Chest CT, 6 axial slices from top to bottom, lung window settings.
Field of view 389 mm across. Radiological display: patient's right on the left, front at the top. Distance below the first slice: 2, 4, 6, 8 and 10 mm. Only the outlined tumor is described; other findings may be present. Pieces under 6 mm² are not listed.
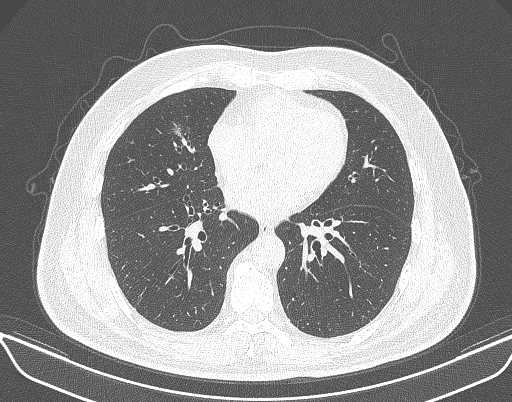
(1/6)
There is a nodule within the right lung, with aerated lung around it, anteriorly, measuring about 19 by 15 mm on this slice.
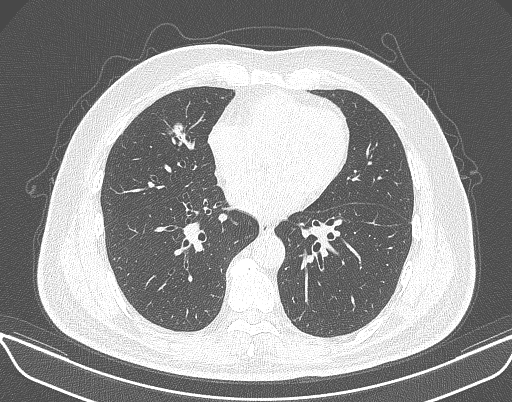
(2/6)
At this level it is about 2.1 x 1.8 cm.
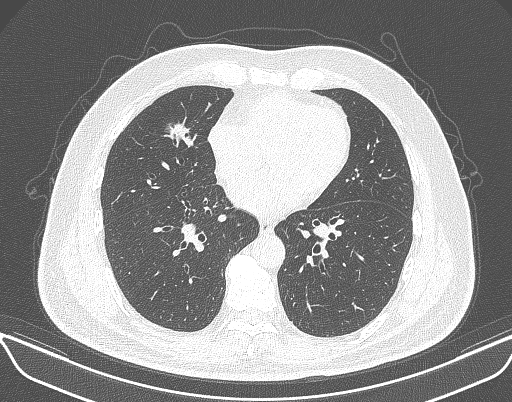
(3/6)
The nodule measures about 2.2 x 1.8 cm here.
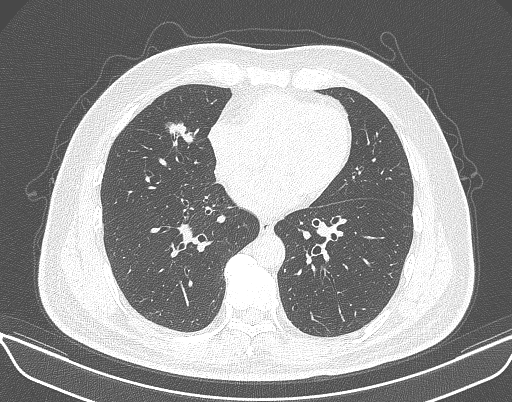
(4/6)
At this level it is about 2.5 x 1.9 cm.
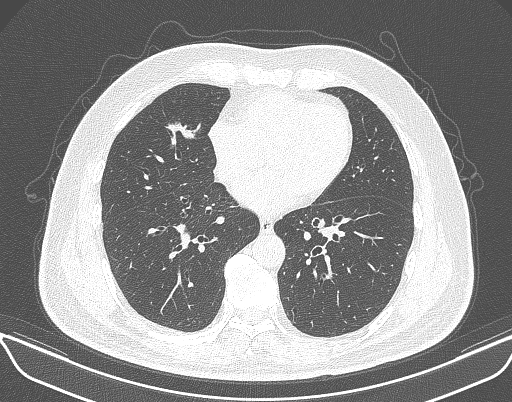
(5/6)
This slice shows a nodule within the lower right lung, with aerated lung around it, anteriorly, about 24 x 18 mm.
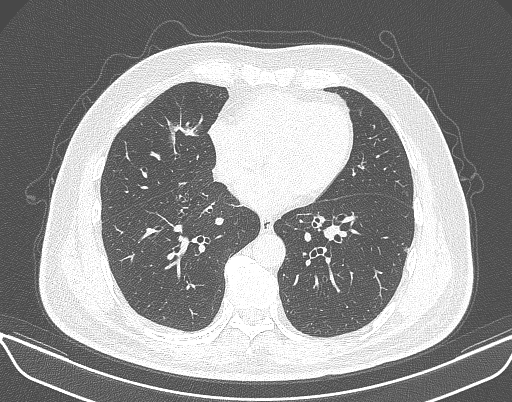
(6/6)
At this level it is about 1.9 x 1.6 cm.
Impression: The nodule measures 25 x 19 mm at its widest and spans 15 mm craniocaudally. Concerning for primary lung cancer.